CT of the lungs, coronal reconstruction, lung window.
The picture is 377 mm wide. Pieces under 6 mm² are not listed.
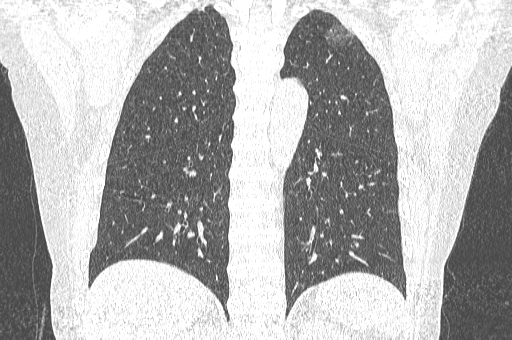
This plane shows a pure ground-glass nodule within the upper left lung, about 21 x 18 mm. Suspicious for primary lung cancer.